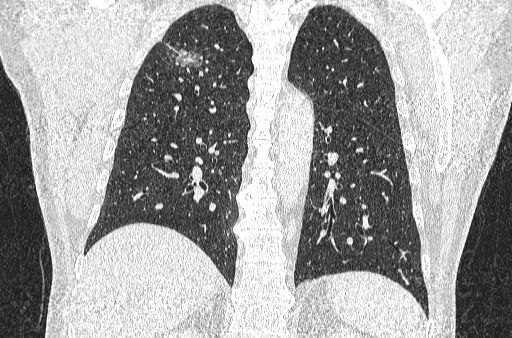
Thoracic CT, coronal reformatted image, lung window.
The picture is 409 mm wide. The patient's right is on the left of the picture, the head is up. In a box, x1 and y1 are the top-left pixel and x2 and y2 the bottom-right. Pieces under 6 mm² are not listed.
Description: This plane shows a lesion in the upper right lung, surrounded by aerated lung, about 24 x 19 mm. Its bounding box is x1=173 y1=49 x2=201 y2=67.
Impression: Concerning for primary lung cancer.